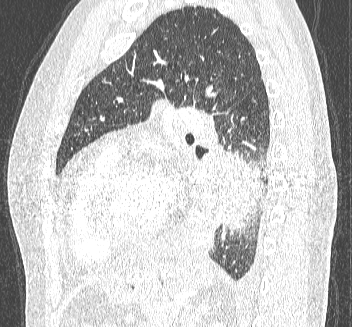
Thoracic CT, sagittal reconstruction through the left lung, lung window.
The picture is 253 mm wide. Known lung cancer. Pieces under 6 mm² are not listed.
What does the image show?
A solid mass is seen within the lower left lung, toward the back; it measures about 6.3 x 4.5 cm here. This is the known lung cancer.